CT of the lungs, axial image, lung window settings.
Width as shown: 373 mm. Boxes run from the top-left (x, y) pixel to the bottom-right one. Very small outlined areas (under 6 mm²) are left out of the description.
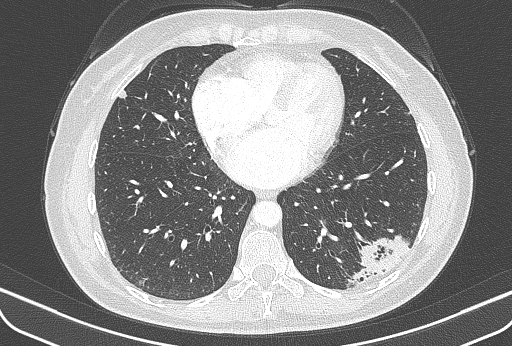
FINDINGS: A mass is seen in the lower left lung, posteriorly; it measures about 53 x 36 mm here. Its bounding box is (351, 233) to (409, 290).
Impression: Suspicious for primary lung cancer.